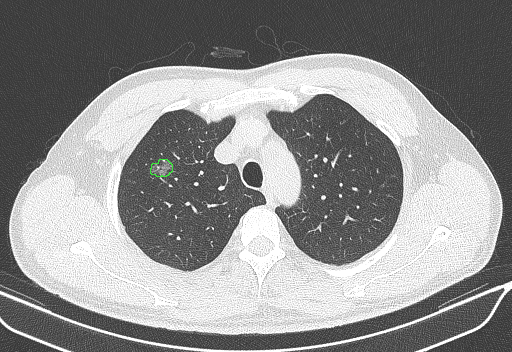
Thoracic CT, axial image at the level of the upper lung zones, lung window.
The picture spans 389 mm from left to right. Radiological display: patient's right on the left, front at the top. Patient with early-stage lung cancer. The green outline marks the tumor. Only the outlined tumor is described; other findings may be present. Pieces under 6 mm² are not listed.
Nodule within the upper right lung, with aerated lung around it, about 1.7 x 1.3 cm in this plane. This is the known early-stage lung cancer.